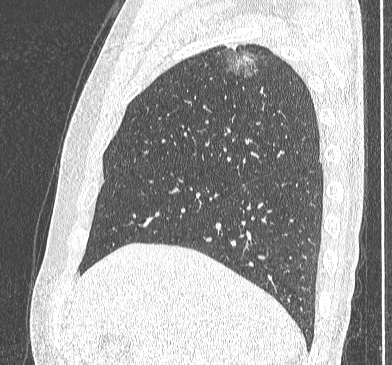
Thoracic CT, sagittal reformatted image of the right lung, lung window settings.
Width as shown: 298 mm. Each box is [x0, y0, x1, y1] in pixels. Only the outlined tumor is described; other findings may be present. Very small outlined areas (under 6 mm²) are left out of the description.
On this image: There is a mass in the upper right lung, surrounded by aerated lung, measuring about 3.0 x 2.8 cm on this plane. Position: [224, 47, 259, 82].
Impression: Suspicious for primary lung cancer.